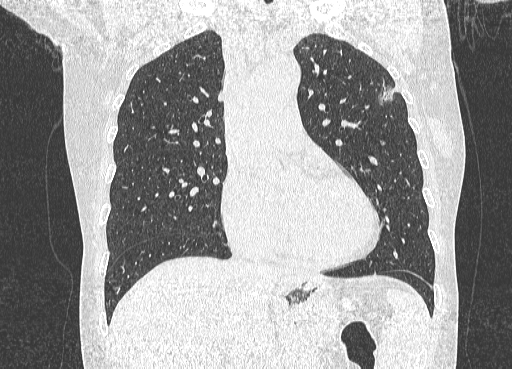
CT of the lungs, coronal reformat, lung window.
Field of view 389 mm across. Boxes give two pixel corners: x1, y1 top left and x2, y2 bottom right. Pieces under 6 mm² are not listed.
This plane shows a nodule within the upper left lung, about 18 x 16 mm. Location on the image: x1=378 y1=86 x2=396 y2=103. Concerning for primary lung cancer.